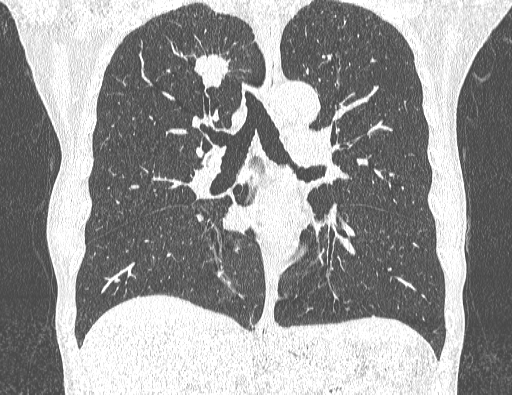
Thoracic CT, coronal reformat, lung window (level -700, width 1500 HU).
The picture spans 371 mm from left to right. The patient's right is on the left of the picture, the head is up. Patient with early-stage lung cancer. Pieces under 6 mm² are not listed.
{"findings": "A solid nodule is seen within the upper right lung; it measures about 33 by 25 mm here.", "impression": "In keeping with the known early-stage lung cancer."}